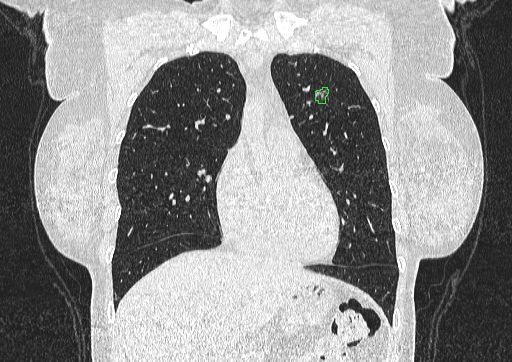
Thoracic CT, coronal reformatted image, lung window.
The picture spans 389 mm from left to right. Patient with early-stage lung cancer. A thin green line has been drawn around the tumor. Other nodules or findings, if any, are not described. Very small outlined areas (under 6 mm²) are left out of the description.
Findings: There is a nodule in the left lung, surrounded by aerated lung, measuring about 1.3 x 1.0 cm on this plane.
Summary: In keeping with the known early-stage lung cancer.